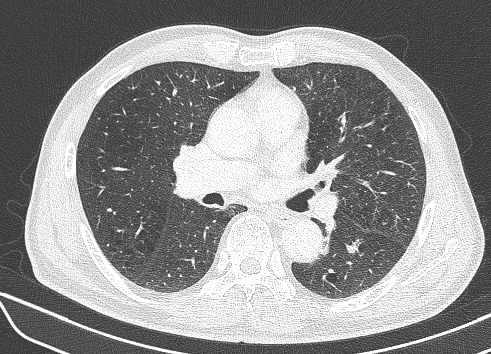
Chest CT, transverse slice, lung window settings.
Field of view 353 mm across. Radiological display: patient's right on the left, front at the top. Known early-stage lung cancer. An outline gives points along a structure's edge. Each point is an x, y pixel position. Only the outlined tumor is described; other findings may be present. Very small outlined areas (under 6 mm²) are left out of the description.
Description: A nodule is seen in the mid left lung, surrounded by aerated lung, toward the back; it measures about 18 x 14 mm here. Outline: 357,238 360,239 362,243 362,246 358,248 362,251 364,258 349,253 349,251 344,247 345,244 347,243 351,245.
IMPRESSION: This is the known early-stage lung cancer.